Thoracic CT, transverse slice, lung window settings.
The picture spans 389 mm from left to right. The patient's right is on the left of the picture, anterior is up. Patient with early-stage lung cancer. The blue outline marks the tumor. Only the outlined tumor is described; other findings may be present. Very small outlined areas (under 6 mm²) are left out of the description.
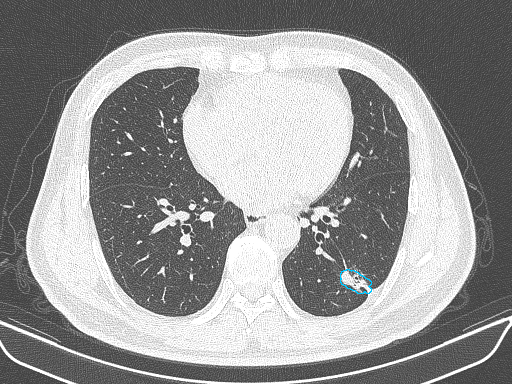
Description: There is a nodule within the left lung, with aerated lung around it, toward the back, measuring about 26 x 14 mm on this slice.
Conclusion: In keeping with the known early-stage lung cancer.